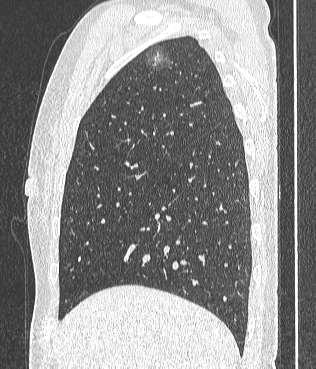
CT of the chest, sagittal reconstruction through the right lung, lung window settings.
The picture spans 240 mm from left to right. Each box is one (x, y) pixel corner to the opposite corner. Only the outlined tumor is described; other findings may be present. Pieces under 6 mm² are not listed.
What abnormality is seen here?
This plane shows a nodule in the upper right lung, about 22 x 21 mm. Concerning for primary lung cancer.
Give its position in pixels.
Its bounding box is (146, 46) to (173, 70).